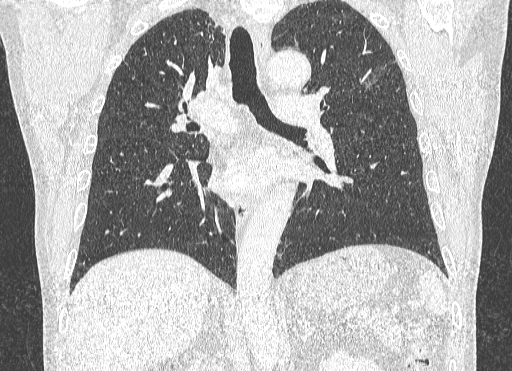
CT of the lungs, coronal reconstruction, lung window settings.
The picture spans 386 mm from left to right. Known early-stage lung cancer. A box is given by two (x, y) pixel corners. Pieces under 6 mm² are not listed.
{"findings": "Two separate areas of tumor are outlined on this plane. The tumor lies within the upper left lung, with aerated lung around it. Part 1 measures about 14 x 10 mm. Part 2 measures about 8 x 7 mm. This plane passes near the tumor's edge.", "position": "Part 1. Its bounding box is (359, 76)-(376, 87). Part 2. It lies within (375, 68)-(384, 73)."}